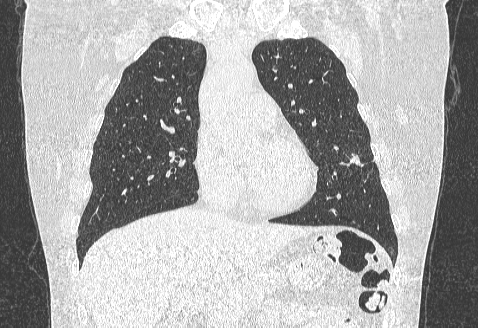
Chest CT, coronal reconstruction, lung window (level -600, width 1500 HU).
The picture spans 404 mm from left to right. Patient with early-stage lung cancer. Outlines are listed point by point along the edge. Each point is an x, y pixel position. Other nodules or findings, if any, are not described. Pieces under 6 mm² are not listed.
Findings: This plane shows a nodule within the mid left lung, with aerated lung around it, about 11 by 10 mm. Only the margin of the tumor lies in this plane. Its edge follows 354,155 358,156 359,161 358,166 354,166 349,163 349,161 351,160 351,156.